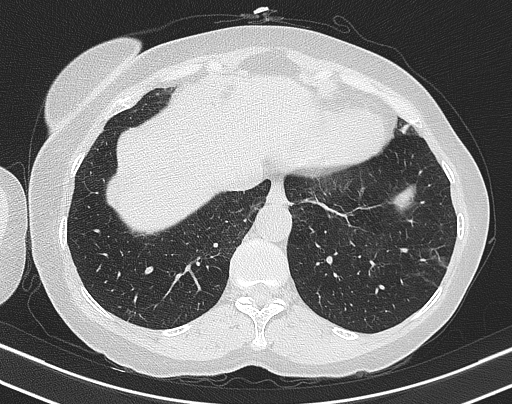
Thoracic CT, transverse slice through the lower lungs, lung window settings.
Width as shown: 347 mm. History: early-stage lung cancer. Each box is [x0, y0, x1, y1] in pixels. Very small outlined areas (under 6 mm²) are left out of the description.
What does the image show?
There is a nodule in the lower right lung, surrounded by aerated lung, toward the back, measuring about 9 x 6 mm on this slice. This slice lies near the lower end of the tumor.
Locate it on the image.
Position: [129, 307, 139, 316].